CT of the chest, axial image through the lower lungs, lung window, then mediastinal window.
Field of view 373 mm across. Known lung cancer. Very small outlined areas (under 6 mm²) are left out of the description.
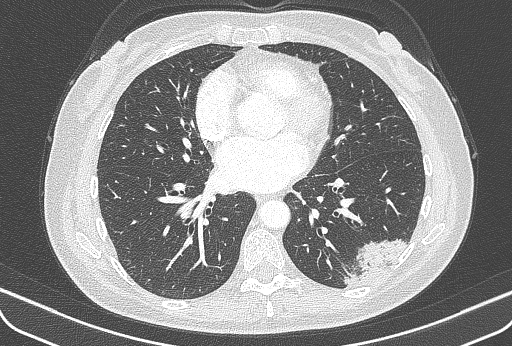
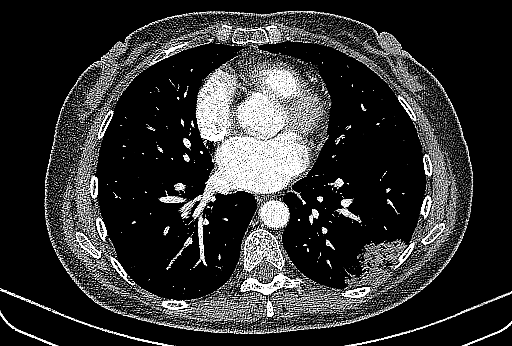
FINDINGS: Mass in the lower left lung, toward the back, about 56 by 29 mm in this plane.
Summary: In keeping with the known lung cancer.